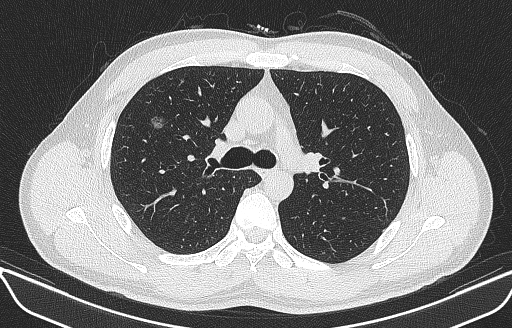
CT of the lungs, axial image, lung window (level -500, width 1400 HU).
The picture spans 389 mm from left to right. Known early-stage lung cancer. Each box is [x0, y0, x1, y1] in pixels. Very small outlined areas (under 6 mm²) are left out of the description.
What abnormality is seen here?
A nodule is seen in the right lung, surrounded by aerated lung, anteriorly; it measures about 1.2 x 1.0 cm here. In keeping with the known early-stage lung cancer.
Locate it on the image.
Location on the image: [150, 116, 164, 128].